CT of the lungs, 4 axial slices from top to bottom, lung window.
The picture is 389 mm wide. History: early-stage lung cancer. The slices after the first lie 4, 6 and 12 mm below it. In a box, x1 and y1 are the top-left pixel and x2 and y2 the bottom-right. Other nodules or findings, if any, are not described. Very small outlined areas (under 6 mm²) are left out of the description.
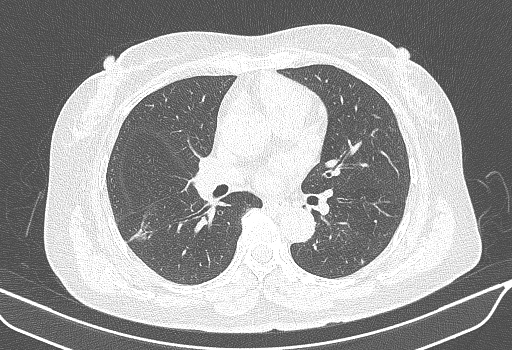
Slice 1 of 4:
A nodule is seen within the mid right lung, with aerated lung around it, posteriorly; it measures about 1.8 x 1.2 cm here.
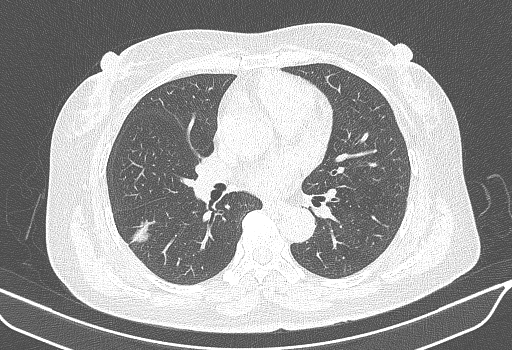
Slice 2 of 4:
The nodule measures about 2.0 x 1.7 cm here.
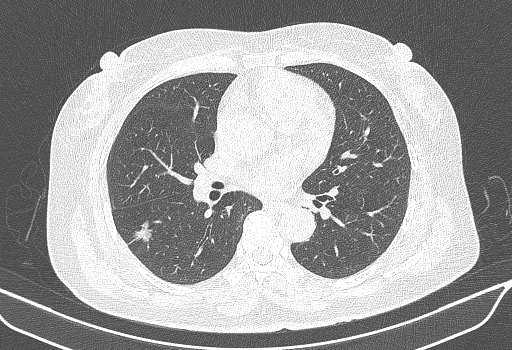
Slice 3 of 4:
It measures about 19 x 17 mm on this slice.
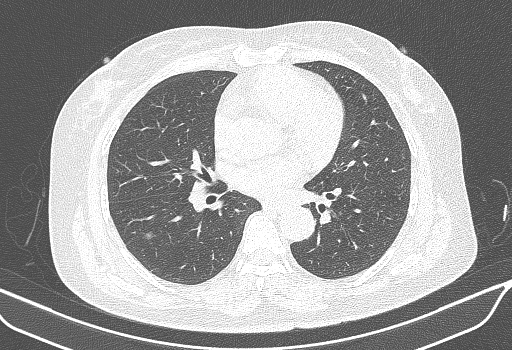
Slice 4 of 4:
It measures about 12 by 8 mm on this slice. This slice lies near the lower end of the tumor. Position: x1=138 y1=230 x2=153 y2=239.
Conclusion: Nodule measuring 20 x 17 mm on its widest slice and 16 mm from top to bottom, volume about 2.1 mL. This is the known early-stage lung cancer.